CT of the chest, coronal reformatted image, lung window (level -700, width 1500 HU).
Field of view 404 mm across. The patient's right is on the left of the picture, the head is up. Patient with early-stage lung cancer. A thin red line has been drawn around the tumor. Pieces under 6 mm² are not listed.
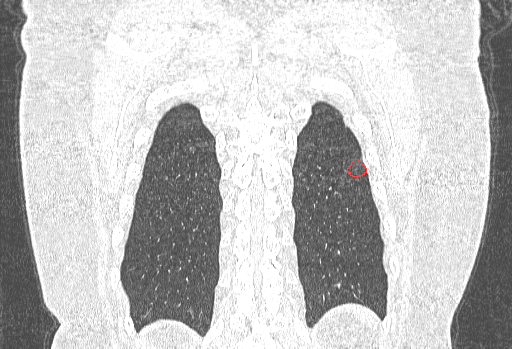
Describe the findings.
A ground-glass nodule is seen within the mid left lung; it measures about 14 x 13 mm here. This is the known early-stage lung cancer.